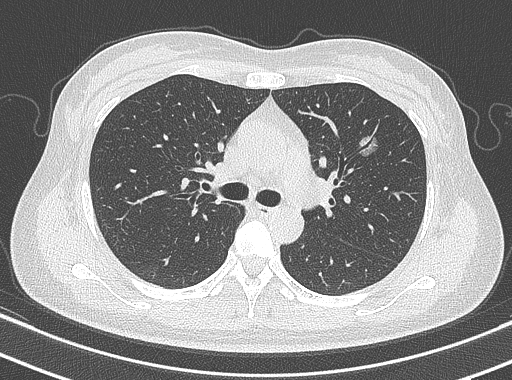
CT of the lungs, transverse slice, lung window settings.
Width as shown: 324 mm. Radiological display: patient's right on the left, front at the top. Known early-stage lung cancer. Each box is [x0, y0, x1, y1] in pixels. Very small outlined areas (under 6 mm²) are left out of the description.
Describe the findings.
This slice shows a nodule in the left lung, surrounded by aerated lung, about 15 x 13 mm. This is the known early-stage lung cancer.
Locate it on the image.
Position: [356, 136, 377, 156].